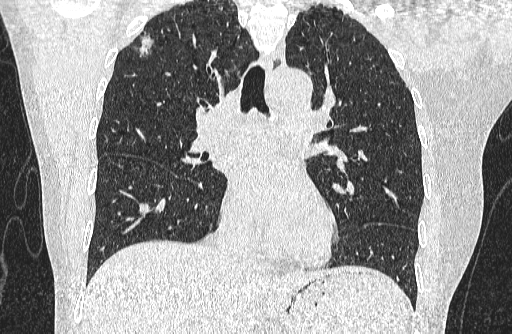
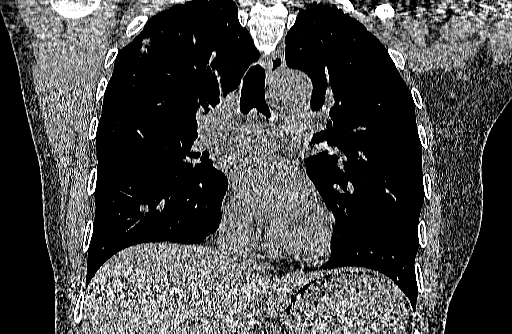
Chest CT, coronal reconstruction, lung window, then mediastinal window.
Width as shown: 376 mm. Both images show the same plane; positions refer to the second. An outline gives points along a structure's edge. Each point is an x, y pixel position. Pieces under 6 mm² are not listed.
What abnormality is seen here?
Nodule in the upper right lung, surrounded by aerated lung, about 21 by 14 mm in this plane. Concerning for primary lung cancer.
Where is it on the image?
Its edge follows 143,33 151,33 153,39 153,47 151,51 152,55 147,53 144,56 144,59 140,58 139,53 135,49 136,46 140,44 140,37.